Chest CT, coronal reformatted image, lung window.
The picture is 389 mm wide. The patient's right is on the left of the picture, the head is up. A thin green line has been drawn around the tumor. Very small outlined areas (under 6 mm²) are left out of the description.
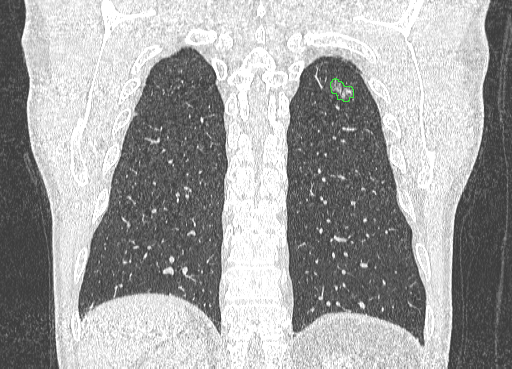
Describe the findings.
Nodule within the upper left lung, with aerated lung around it, about 20 x 13 mm in this plane. Suspicious for primary lung cancer.